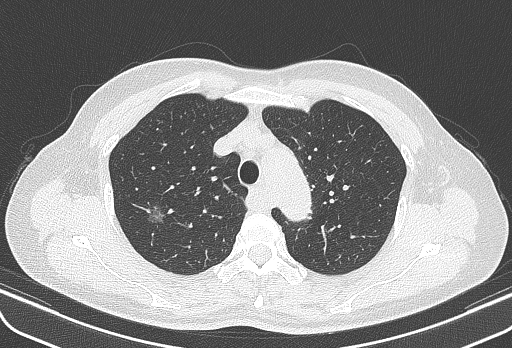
CT of the lungs, axial slice, lung window (level -600, width 1500 HU).
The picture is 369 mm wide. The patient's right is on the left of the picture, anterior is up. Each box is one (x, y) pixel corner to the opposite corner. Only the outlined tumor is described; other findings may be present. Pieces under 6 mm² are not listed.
Nodule in the upper right lung, surrounded by aerated lung, about 14 x 13 mm in this plane. Position: (147, 205) to (164, 223). Concerning for primary lung cancer.